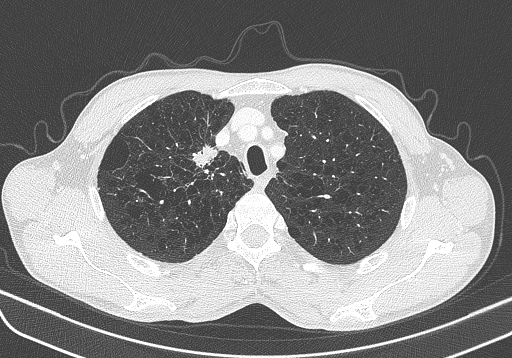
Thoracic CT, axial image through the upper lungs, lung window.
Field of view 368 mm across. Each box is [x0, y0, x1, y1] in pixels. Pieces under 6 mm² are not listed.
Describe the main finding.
A solid nodule is seen in the upper right lung; it measures about 19 by 18 mm here. Primary lung cancer should be considered.
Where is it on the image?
It lies within [192, 145, 217, 168].